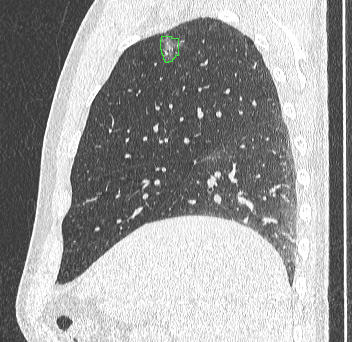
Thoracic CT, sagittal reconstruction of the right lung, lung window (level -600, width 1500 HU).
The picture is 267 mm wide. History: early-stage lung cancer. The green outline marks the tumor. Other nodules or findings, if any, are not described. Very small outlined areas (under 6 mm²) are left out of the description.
- Findings: This plane shows a nodule within the upper right lung, with aerated lung around it, about 20 by 15 mm.
- Impression: In keeping with the known early-stage lung cancer.